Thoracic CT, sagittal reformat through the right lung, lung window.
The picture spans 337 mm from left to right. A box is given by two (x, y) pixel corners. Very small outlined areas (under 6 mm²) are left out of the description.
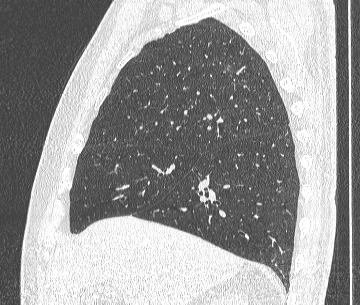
Description: This plane shows a nodule in the upper right lung, surrounded by aerated lung, posteriorly, about 8 by 7 mm. This plane passes near the tumor's edge. Location on the image: (225, 67)-(230, 73).